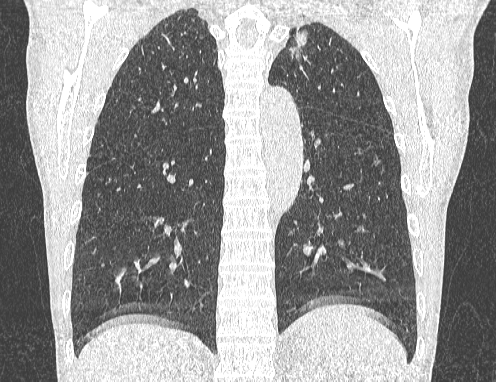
CT of the lungs, coronal reformat, lung window.
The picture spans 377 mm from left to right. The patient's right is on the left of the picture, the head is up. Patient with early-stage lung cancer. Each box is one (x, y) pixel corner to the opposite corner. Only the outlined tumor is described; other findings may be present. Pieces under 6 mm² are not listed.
Findings: A solid nodule is seen in the upper left lung, surrounded by aerated lung; it measures about 24 by 14 mm here. Its bounding box is (289, 29) to (309, 57).
Summary: This is the known early-stage lung cancer.